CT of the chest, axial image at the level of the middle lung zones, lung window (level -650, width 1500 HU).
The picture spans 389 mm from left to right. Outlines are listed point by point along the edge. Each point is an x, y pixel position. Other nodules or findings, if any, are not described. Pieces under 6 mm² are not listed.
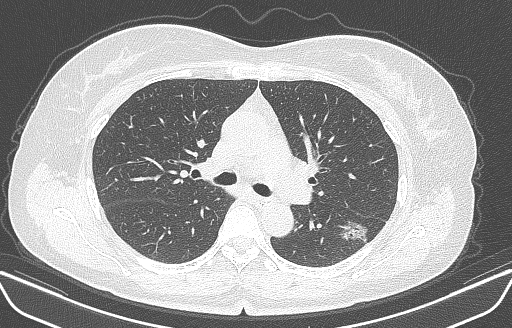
FINDINGS: There is a nodule within the mid left lung, with aerated lung around it, toward the back, measuring about 2.2 x 1.8 cm on this slice. Outline: (350, 221) (364, 225) (367, 231) (366, 241) (360, 242) (357, 240) (354, 241) (344, 239) (342, 235) (342, 230) (344, 225).
IMPRESSION: Suspicious for primary lung cancer.